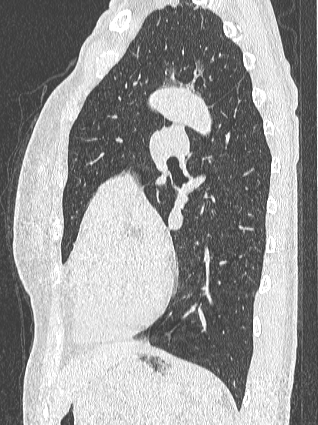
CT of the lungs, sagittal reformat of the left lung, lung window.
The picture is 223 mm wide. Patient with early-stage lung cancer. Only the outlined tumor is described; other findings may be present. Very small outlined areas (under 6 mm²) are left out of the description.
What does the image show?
Lesion within the upper left lung, about 26 by 16 mm in this plane. This is the known early-stage lung cancer.